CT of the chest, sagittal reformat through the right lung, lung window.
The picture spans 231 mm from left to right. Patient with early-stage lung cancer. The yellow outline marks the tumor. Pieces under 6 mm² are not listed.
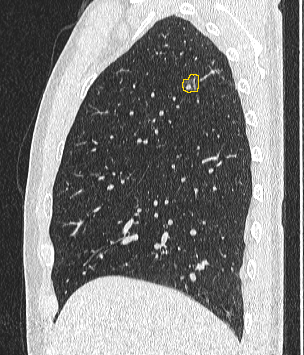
There is a nodule within the upper right lung, with aerated lung around it, measuring about 15 by 13 mm on this plane. This is the known early-stage lung cancer.